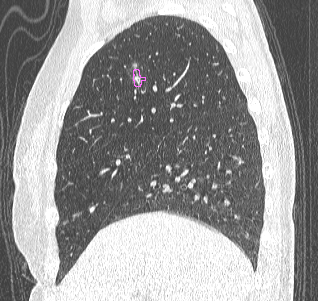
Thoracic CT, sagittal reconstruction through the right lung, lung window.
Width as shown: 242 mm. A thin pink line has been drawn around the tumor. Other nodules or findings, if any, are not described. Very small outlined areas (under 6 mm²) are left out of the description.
Description: There is a nodule in the upper right lung, surrounded by aerated lung, measuring about 13 by 8 mm on this plane.
IMPRESSION: Suspicious for primary lung cancer.